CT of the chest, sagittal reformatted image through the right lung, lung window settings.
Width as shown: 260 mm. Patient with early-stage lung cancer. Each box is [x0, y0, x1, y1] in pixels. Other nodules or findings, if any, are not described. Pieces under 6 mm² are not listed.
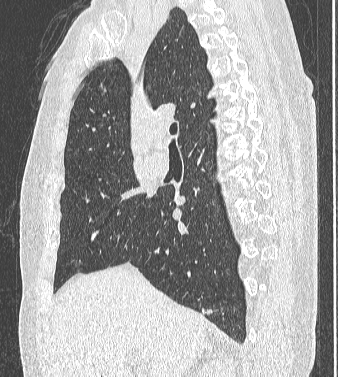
- Findings: This plane shows a nodule in the lower right lung, about 10 x 5 mm. This plane passes near the tumor's edge.
- Position: [203, 308, 214, 313].